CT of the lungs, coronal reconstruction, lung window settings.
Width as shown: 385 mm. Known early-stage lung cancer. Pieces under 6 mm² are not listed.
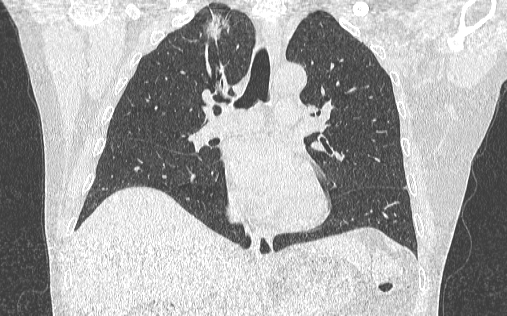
There is a nodule within the upper right lung, with aerated lung around it, measuring about 23 by 17 mm on this plane. This is the known early-stage lung cancer.